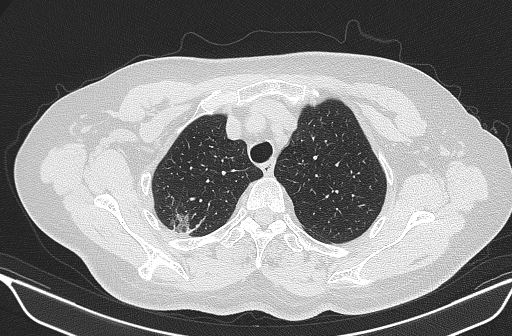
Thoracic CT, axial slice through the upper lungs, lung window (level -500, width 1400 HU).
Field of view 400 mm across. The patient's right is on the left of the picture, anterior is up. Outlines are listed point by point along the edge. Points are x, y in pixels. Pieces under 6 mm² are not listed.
Description: There is a lesion within the upper right lung, toward the back, measuring about 22 x 17 mm on this slice. Outline: 174,210 179,212 183,217 186,214 190,216 189,221 190,227 189,228 191,229 191,232 189,232 189,230 184,227 180,228 179,230 175,230 174,227 175,225 178,224 172,221 172,213.
IMPRESSION: Primary lung cancer should be considered.